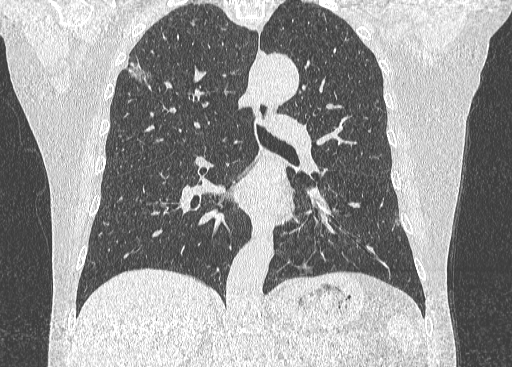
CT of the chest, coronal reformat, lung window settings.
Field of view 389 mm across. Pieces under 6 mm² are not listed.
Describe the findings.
Nodule in the right lung, surrounded by aerated lung, about 20 x 14 mm in this plane. Primary lung cancer should be considered.